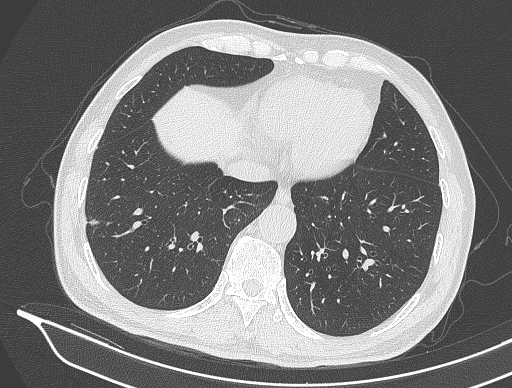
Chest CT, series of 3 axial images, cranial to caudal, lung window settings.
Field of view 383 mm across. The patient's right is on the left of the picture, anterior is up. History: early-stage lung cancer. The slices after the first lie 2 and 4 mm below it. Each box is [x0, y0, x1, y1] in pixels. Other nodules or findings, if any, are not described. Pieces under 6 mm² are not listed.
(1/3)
There is a nodule in the lower right lung, surrounded by aerated lung, measuring about 9 by 8 mm on this slice. Location on the image: [89, 219, 100, 228].
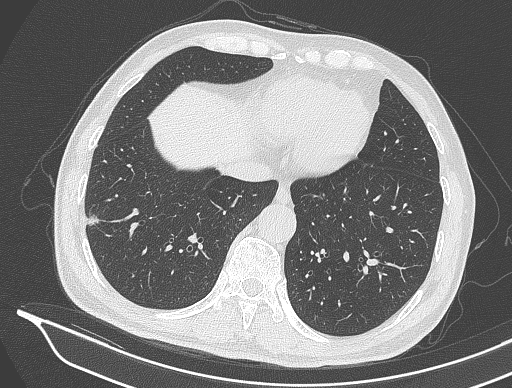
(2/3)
A nodule is seen within the lower right lung; it measures about 1.0 x 1.0 cm here. Position: [86, 214, 98, 226].
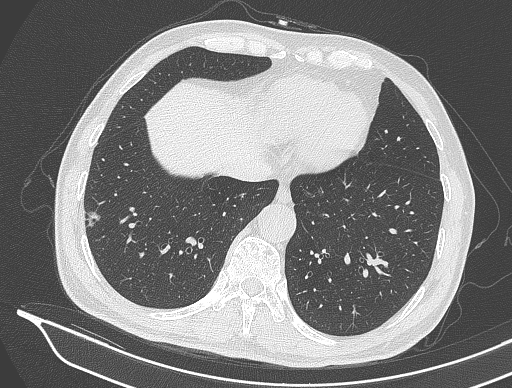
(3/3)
At this level it is about 13 by 10 mm. Its bounding box is [87, 212, 99, 227].
Impression: The nodule measures 13 x 10 mm at its widest and spans 10 mm craniocaudally. In keeping with the known early-stage lung cancer.